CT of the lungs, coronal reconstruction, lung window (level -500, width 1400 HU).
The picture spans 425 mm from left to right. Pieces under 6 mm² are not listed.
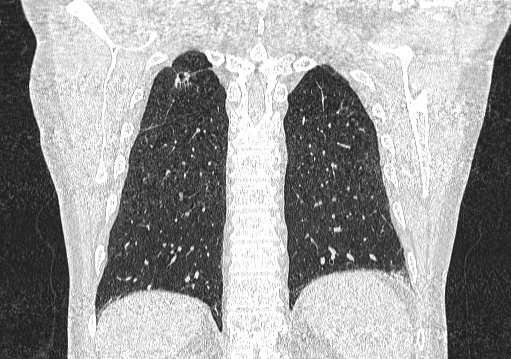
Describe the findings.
This plane shows a nodule in the upper right lung, surrounded by aerated lung, about 1.8 x 1.4 cm. Primary lung cancer should be considered.